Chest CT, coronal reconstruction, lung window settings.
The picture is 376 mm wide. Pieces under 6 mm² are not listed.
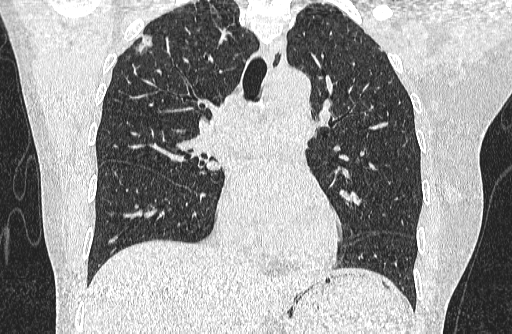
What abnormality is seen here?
Nodule within the upper right lung, about 19 x 13 mm in this plane. Suspicious for primary lung cancer.